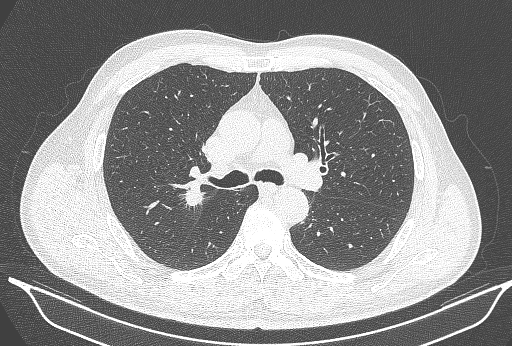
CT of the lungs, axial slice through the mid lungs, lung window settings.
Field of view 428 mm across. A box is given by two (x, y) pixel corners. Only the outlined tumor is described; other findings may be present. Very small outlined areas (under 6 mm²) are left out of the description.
Description: There is a solid nodule within the mid right lung, measuring about 1.8 x 1.7 cm on this slice. Location on the image: (183, 187)-(203, 205).
Impression: Concerning for primary lung cancer.